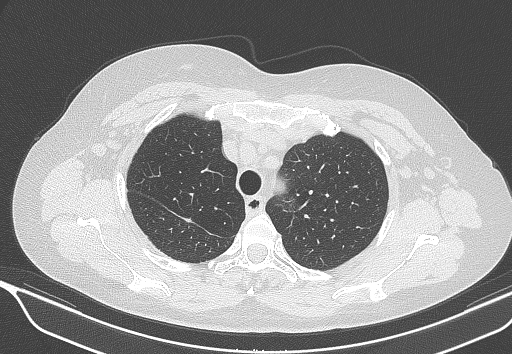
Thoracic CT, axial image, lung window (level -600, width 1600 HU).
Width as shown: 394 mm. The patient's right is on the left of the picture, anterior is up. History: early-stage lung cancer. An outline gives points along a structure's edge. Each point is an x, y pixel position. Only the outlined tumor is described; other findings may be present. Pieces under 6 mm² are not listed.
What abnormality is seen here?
A nodule is seen in the upper left lung; it measures about 1.7 x 1.2 cm here. In keeping with the known early-stage lung cancer.
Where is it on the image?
Its outline runs through 278,197 282,198 283,197 286,198 294,197 297,201 296,205 290,211 287,211 276,200.